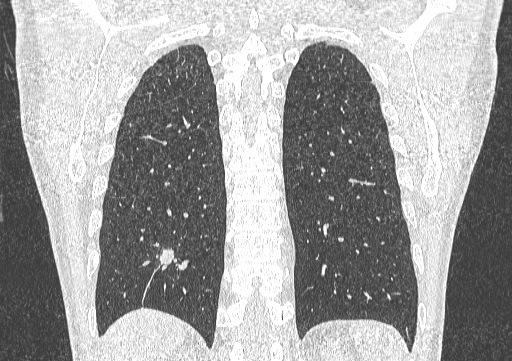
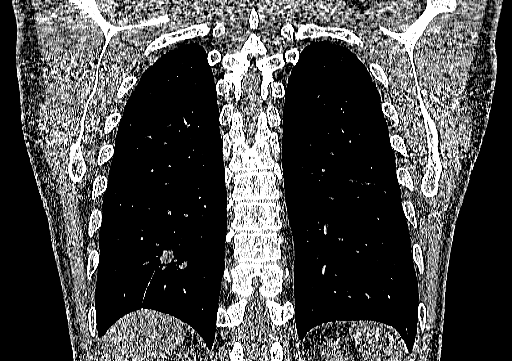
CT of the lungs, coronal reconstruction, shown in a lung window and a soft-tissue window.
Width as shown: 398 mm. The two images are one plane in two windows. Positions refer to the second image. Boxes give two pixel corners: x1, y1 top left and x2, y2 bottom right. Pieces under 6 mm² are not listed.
This plane shows a nodule in the lower right lung, surrounded by aerated lung, about 15 x 13 mm. Only the margin of the tumor lies in this plane. Position: x1=158 y1=247 x2=173 y2=265.